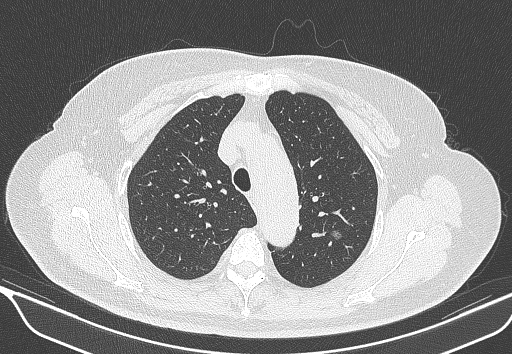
Thoracic CT, axial slice, lung window (level -600, width 1500 HU).
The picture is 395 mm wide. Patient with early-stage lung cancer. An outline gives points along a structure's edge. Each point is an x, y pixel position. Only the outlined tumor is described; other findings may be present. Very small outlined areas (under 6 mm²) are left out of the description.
- Findings: There is a nodule within the upper left lung, with aerated lung around it, posteriorly, measuring about 9 by 9 mm on this slice. The tumor is larger on the slices below.
- Position: (336, 229) (342, 233) (342, 235) (338, 239) (332, 236) (333, 231).